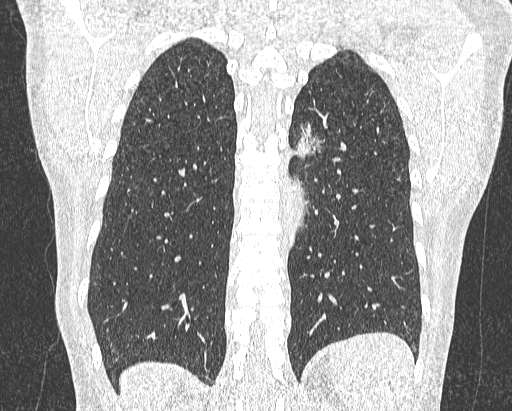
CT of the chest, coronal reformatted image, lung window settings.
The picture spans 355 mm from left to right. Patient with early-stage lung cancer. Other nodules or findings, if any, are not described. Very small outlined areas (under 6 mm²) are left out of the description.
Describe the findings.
There is a nodule in the mid left lung, measuring about 22 x 20 mm on this plane. This is the known early-stage lung cancer.